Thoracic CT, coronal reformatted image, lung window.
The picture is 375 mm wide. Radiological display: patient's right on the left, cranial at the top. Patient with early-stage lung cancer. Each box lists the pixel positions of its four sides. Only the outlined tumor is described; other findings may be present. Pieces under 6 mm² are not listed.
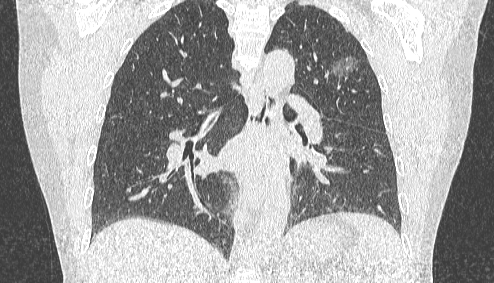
On this image: This plane shows a nodule in the upper left lung, surrounded by aerated lung, about 2.4 x 1.8 cm. Location on the image: left=332, top=55, right=357, bottom=81.
Conclusion: This is the known early-stage lung cancer.